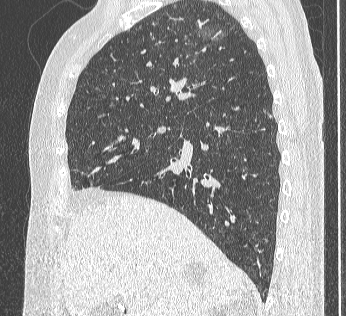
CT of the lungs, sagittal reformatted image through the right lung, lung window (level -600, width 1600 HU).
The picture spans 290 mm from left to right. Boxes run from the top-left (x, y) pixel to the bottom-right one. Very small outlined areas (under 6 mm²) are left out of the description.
Findings: Nodule in the upper right lung, surrounded by aerated lung, toward the back, about 24 by 23 mm in this plane. It lies within (200, 20) to (227, 46).
Impression: Primary lung cancer should be considered.